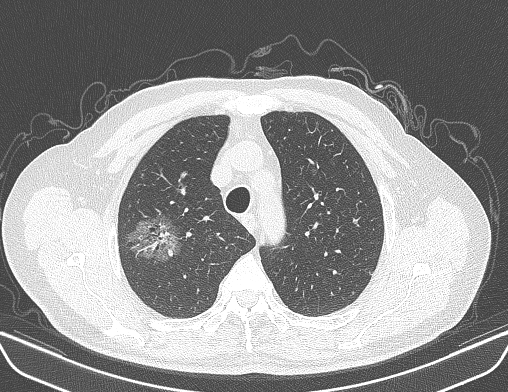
CT of the lungs, axial slice at the level of the upper lung zones, lung window.
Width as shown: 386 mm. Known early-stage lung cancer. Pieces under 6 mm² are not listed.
Findings: Mass in the upper right lung, surrounded by aerated lung, about 45 by 36 mm in this plane.
Summary: This is the known early-stage lung cancer.